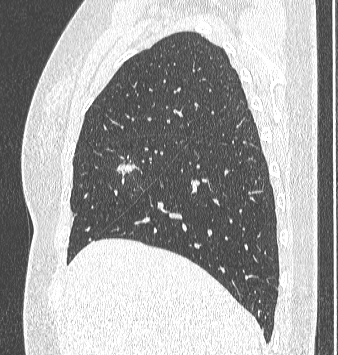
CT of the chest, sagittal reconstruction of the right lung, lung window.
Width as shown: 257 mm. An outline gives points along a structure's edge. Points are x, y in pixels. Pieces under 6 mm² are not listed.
This plane shows a nodule within the mid right lung, with aerated lung around it, anteriorly, about 11 x 10 mm. Only the margin of the tumor lies in this plane. Its edge follows (128, 163) (131, 168) (130, 173) (126, 175) (120, 173) (118, 171) (118, 166) (120, 165) (124, 166) (127, 165).